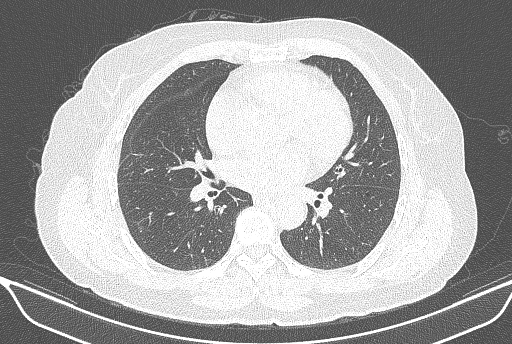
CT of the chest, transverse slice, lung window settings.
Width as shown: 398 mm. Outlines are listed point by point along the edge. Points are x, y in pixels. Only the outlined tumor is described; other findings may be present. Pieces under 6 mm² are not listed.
FINDINGS: A nodule is seen within the mid right lung, with aerated lung around it; it measures about 6 by 4 mm here. The tumor is larger on the slices below. Outline: 134,153 139,153 140,155 139,157 135,156.